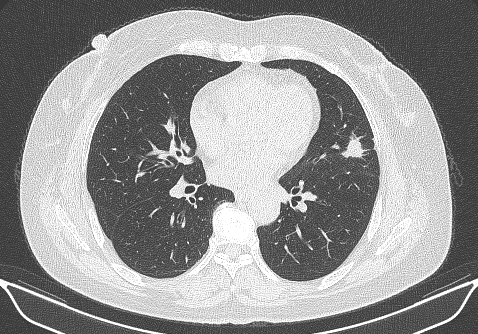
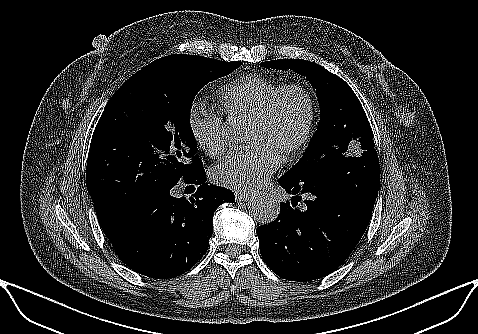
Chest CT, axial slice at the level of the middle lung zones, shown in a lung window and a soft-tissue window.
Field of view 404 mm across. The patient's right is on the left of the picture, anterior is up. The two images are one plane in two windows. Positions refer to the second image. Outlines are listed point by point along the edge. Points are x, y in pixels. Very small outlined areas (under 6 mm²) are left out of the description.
Findings: Solid nodule within the mid left lung, with aerated lung around it, about 21 by 17 mm in this plane. Its outline runs through (353, 139) (358, 140) (360, 145) (365, 149) (365, 151) (363, 153) (364, 154) (363, 157) (355, 158) (343, 155) (342, 152) (346, 147) (347, 142).
Summary: Primary lung cancer should be considered.